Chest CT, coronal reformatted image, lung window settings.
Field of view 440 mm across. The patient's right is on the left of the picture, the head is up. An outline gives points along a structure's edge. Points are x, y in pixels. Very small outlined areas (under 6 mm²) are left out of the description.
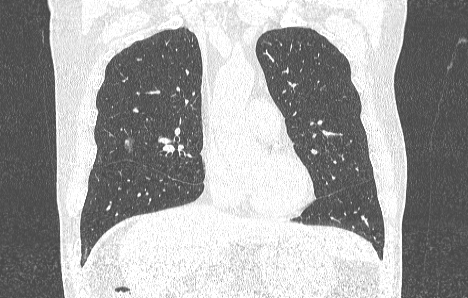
- Findings: There is a ground-glass nodule in the mid right lung, surrounded by aerated lung, measuring about 12 x 9 mm on this plane.
- Position: Its outline runs through (128, 138) (133, 138) (134, 139) (132, 147) (130, 148) (125, 147) (125, 143).
- Impression: Concerning for primary lung cancer.